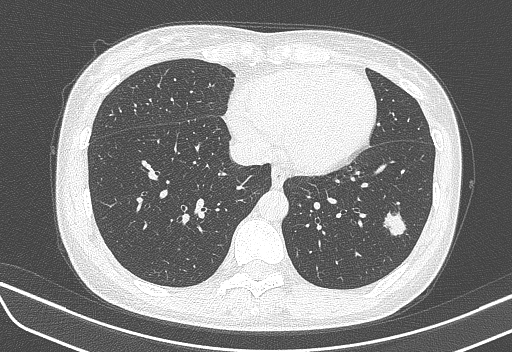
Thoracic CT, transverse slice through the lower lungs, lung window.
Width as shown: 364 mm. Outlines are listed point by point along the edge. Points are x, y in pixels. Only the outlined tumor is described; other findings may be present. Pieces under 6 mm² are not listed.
- Findings: This slice shows a solid nodule within the lower left lung, with aerated lung around it, toward the back, about 22 x 16 mm.
- Position: Its outline runs through 388,210 398,213 403,218 403,222 407,226 400,237 398,238 391,235 391,232 385,229 384,227 385,225 384,221 387,216 386,212.
- Impression: Suspicious for primary lung cancer.